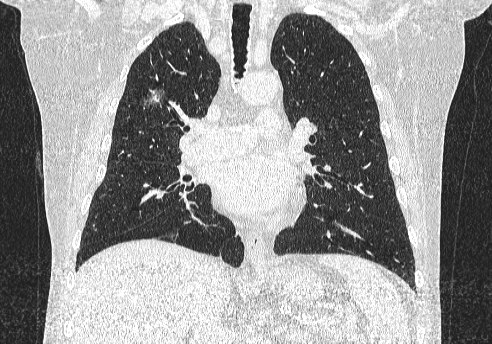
CT of the chest, coronal reconstruction, lung window settings.
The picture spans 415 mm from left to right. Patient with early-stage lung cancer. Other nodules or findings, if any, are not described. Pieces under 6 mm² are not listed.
FINDINGS: There is a nodule in the right lung, surrounded by aerated lung, measuring about 2.2 x 1.6 cm on this plane.
Summary: This is the known early-stage lung cancer.